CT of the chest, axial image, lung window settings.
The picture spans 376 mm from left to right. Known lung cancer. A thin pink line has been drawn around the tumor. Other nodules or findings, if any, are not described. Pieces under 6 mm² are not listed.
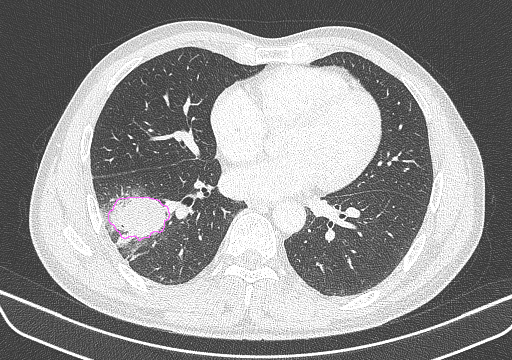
There is a solid mass in the right lung, measuring about 44 x 32 mm on this slice. This is the known lung cancer.